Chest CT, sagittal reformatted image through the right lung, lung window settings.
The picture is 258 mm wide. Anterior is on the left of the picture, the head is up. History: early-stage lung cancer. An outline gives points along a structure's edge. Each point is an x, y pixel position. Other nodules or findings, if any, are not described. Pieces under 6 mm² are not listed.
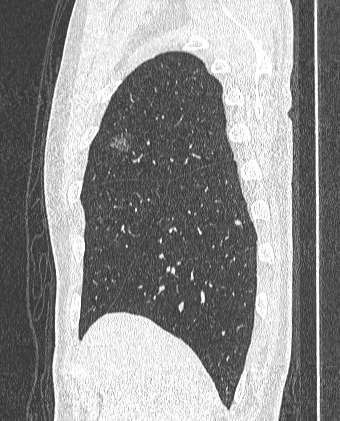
FINDINGS: A nodule is seen within the mid right lung, with aerated lung around it, toward the front; it measures about 1.8 x 1.4 cm here. Its outline runs through (120, 133) (125, 134) (127, 139) (130, 141) (131, 145) (130, 150) (118, 150) (116, 146) (110, 146) (110, 141) (114, 141) (116, 137) (118, 136) (118, 134).
Conclusion: In keeping with the known early-stage lung cancer.